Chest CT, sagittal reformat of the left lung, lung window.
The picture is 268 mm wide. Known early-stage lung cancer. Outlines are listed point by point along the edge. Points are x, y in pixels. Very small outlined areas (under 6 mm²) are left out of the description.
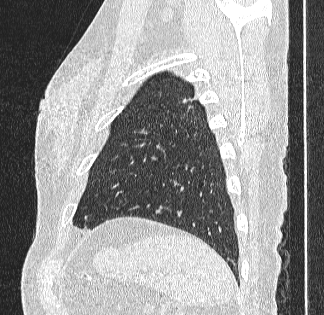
This plane shows a nodule within the left lung, about 15 by 14 mm. Outline: 185,98 194,99 195,101 198,99 198,102 194,105 195,111 193,113 186,109 186,104 184,102. This is the known early-stage lung cancer.